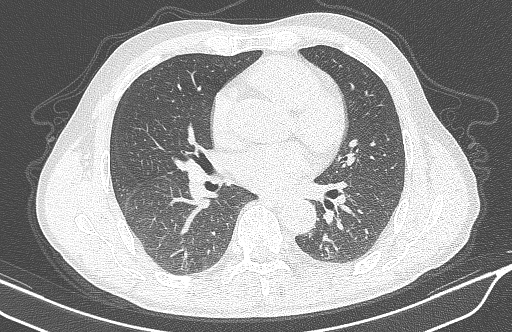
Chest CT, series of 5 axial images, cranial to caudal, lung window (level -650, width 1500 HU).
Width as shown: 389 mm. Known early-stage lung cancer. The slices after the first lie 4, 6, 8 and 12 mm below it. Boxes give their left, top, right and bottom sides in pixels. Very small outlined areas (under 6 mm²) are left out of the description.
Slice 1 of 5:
This slice shows a nodule in the left lung, surrounded by aerated lung, about 11 by 7 mm. The tumor is larger on the slices below. Location on the image: left=377, top=195, right=386, bottom=208.
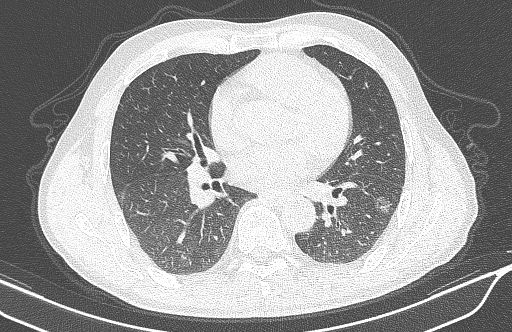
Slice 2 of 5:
The nodule measures about 15 by 14 mm here. Location on the image: left=375, top=196, right=391, bottom=215.
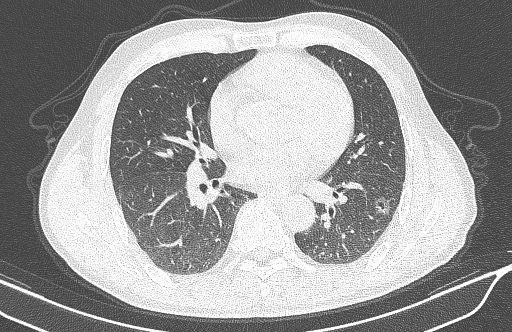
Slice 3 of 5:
At this level it is about 17 by 14 mm. It lies within left=373, top=197, right=390, bottom=217.
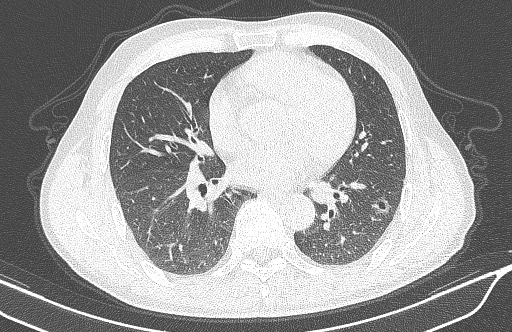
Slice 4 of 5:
This slice shows a nodule within the lower left lung, with aerated lung around it, posteriorly, about 17 x 15 mm. Its bounding box is left=372, top=197, right=391, bottom=217.
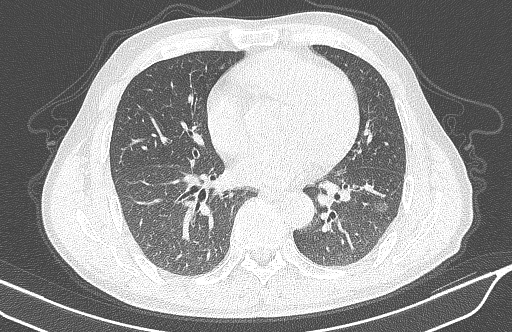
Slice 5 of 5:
It measures about 1.3 x 1.1 cm on this slice. Location on the image: left=374, top=200, right=388, bottom=215.
IMPRESSION: Nodule measuring 1.7 x 1.5 cm on its widest slice and 18 mm from top to bottom, volume about 1.7 mL. In keeping with the known early-stage lung cancer.